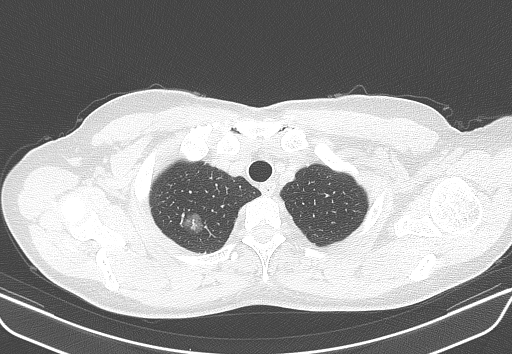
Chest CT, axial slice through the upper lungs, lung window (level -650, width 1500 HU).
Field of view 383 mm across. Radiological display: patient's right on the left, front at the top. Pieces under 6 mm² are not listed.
There is a nodule within the upper right lung, with aerated lung around it, measuring about 18 by 16 mm on this slice. Primary lung cancer should be considered.